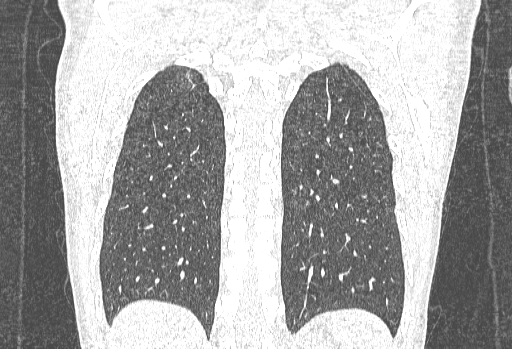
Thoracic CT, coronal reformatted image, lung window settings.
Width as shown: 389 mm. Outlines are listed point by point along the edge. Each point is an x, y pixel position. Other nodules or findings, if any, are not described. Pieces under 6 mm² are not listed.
Findings: This plane shows a nodule in the upper right lung, about 21 by 20 mm. Its outline runs through 185,66 189,66 193,74 197,75 197,82 195,84 195,87 192,87 187,92 182,92 180,90 180,83 177,81 176,78 174,78 174,72 182,71.
Conclusion: Concerning for primary lung cancer.